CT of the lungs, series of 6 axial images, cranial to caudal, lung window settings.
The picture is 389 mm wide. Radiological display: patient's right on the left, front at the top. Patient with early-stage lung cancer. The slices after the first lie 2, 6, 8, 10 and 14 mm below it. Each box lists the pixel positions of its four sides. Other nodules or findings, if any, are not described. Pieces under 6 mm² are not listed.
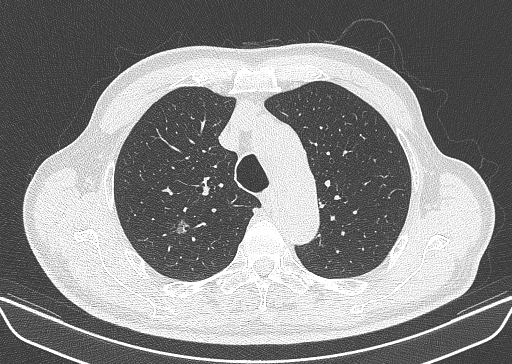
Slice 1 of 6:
A nodule is seen within the upper right lung, with aerated lung around it, toward the back; it measures about 14 by 12 mm here. Its bounding box is left=177, top=220, right=193, bottom=236.
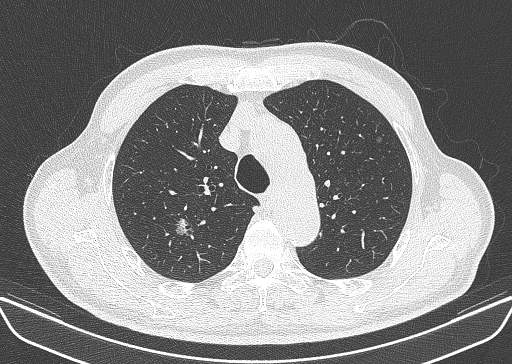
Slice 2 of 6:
At this level it is about 16 by 13 mm. Location on the image: left=175, top=219, right=194, bottom=237.
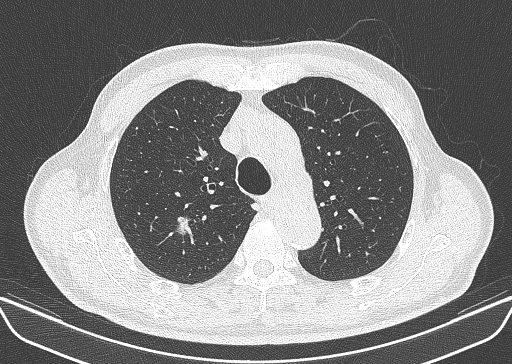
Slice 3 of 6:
At this level it is about 1.8 x 1.4 cm. Location on the image: left=175, top=214, right=192, bottom=236.
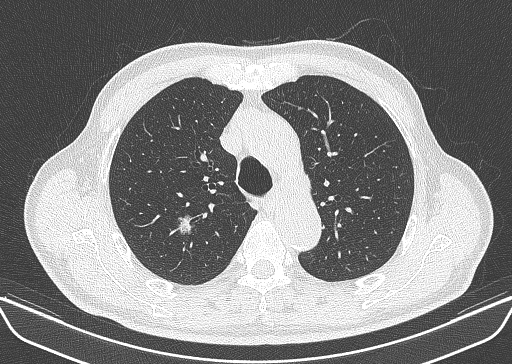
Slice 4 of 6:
The nodule measures about 18 by 13 mm here. Location on the image: left=178, top=213, right=194, bottom=235.
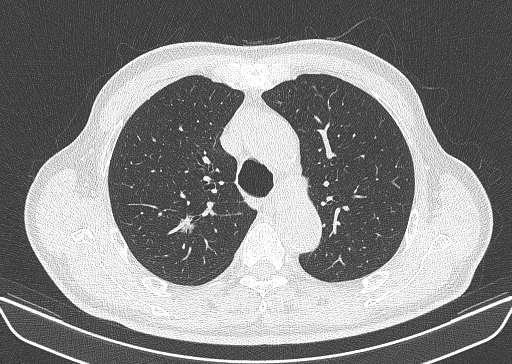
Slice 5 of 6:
The nodule measures about 16 by 15 mm here. Location on the image: left=177, top=214, right=194, bottom=233.
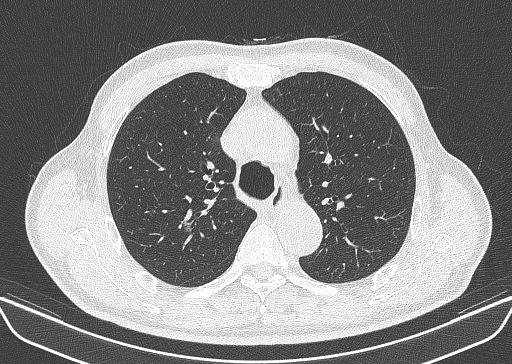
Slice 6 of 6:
The nodule measures about 15 by 14 mm here. Its bounding box is left=178, top=214, right=197, bottom=231.
Summary: The nodule measures 18 by 13 mm at its widest and spans 20 mm craniocaudally. In keeping with the known early-stage lung cancer.